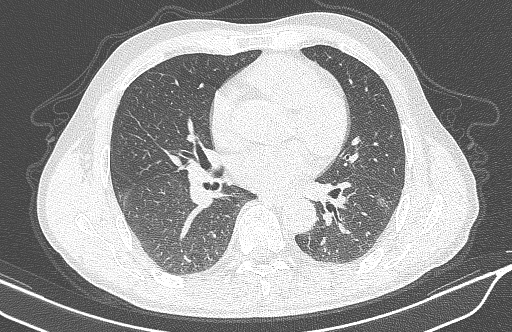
CT of the chest, axial image, lung window settings.
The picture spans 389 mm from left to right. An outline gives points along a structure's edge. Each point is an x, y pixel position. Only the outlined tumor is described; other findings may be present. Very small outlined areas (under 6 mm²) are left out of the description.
- Findings: A nodule is seen within the left lung, with aerated lung around it; it measures about 12 x 10 mm here.
- Position: Its outline runs through 379,196 385,200 387,198 390,200 386,208 384,209 381,208 377,203 376,199.
- Impression: Concerning for primary lung cancer.